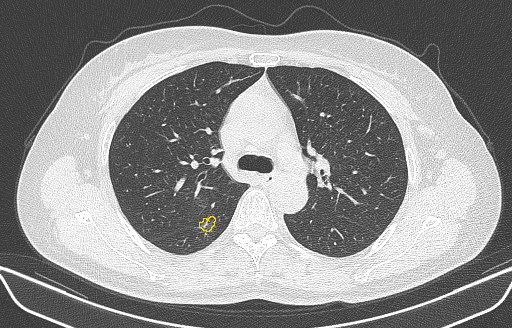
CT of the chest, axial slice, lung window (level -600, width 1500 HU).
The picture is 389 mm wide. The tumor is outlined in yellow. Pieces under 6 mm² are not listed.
Description: A nodule is seen within the right lung, posteriorly; it measures about 13 by 10 mm here.
Impression: Concerning for primary lung cancer.